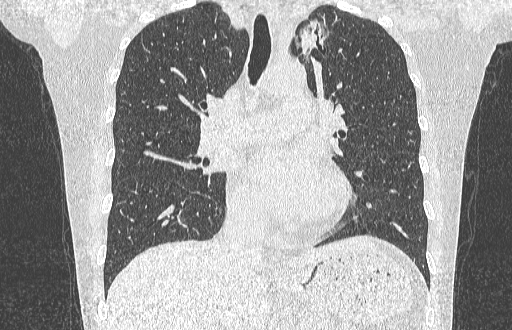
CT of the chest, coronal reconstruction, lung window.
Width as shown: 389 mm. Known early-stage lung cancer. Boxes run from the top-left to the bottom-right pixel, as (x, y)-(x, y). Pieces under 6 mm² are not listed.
FINDINGS: There is a mass within the upper left lung, measuring about 34 by 22 mm on this plane. It lies within (299, 18)-(329, 60).
Conclusion: In keeping with the known early-stage lung cancer.